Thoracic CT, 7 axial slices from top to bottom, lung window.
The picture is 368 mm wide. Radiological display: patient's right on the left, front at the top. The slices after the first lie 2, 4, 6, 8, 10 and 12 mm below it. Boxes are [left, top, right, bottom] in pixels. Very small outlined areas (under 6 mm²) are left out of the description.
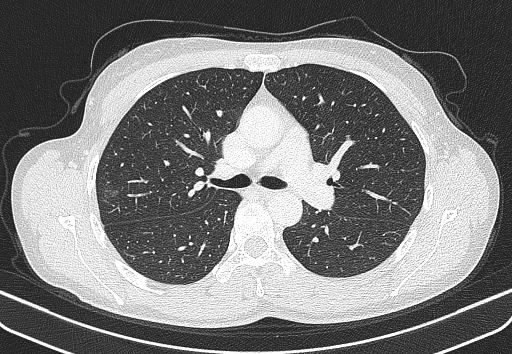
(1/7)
Two separate areas of tumor are outlined on this slice. The tumor lies in the right lung, surrounded by aerated lung. Part 1 measures about 14 x 8 mm. Part 2 measures about 4 by 4 mm. Part 1. Its bounding box is [105, 184, 118, 198]. Part 2. Position: [112, 182, 115, 185].
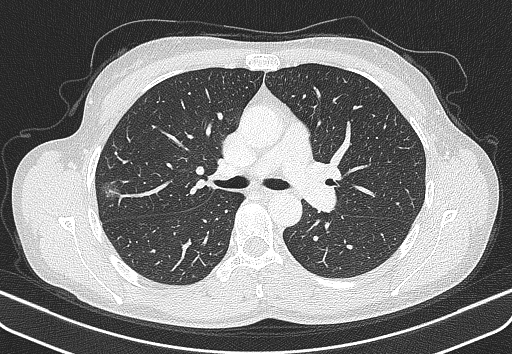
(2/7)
A nodule is seen in the right lung, surrounded by aerated lung; it measures about 16 x 13 mm here.
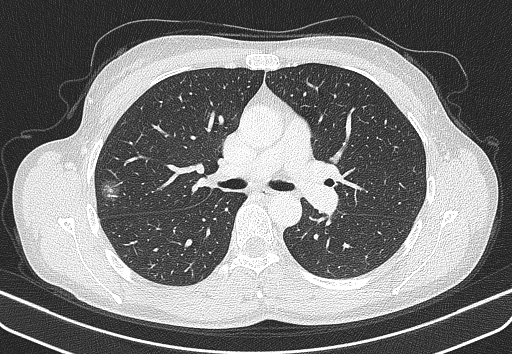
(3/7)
Nodule in the mid right lung, surrounded by aerated lung, about 16 x 16 mm in this plane.
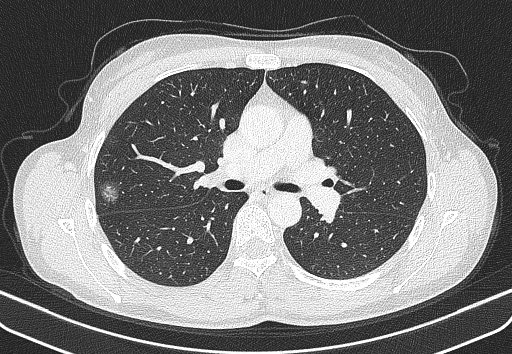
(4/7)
The nodule measures about 17 by 16 mm here.
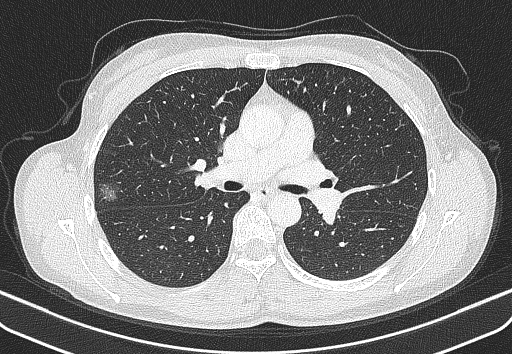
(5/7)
It measures about 1.6 x 1.4 cm on this slice.
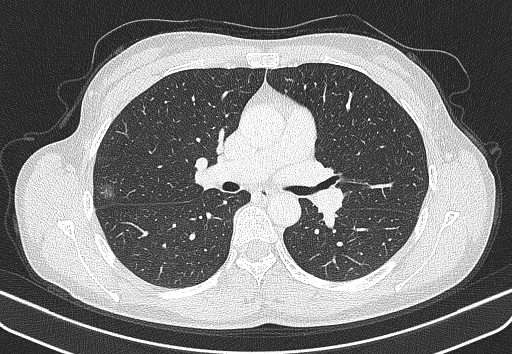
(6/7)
The nodule measures about 1.4 x 1.3 cm here. Location on the image: [102, 184, 119, 200].
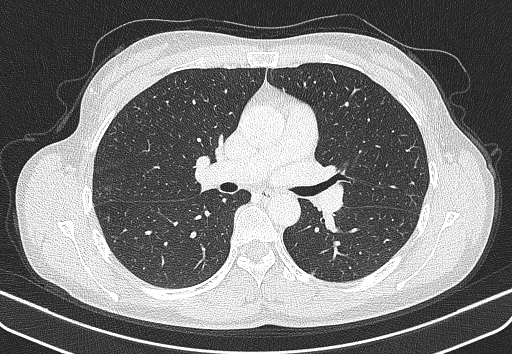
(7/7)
At this level it is about 8 by 6 mm. The tumor is larger on the slices above. Location on the image: [107, 189, 117, 194].
Summary: The nodule measures 17 by 16 mm at its widest and spans 15 mm craniocaudally. Primary lung cancer should be considered.